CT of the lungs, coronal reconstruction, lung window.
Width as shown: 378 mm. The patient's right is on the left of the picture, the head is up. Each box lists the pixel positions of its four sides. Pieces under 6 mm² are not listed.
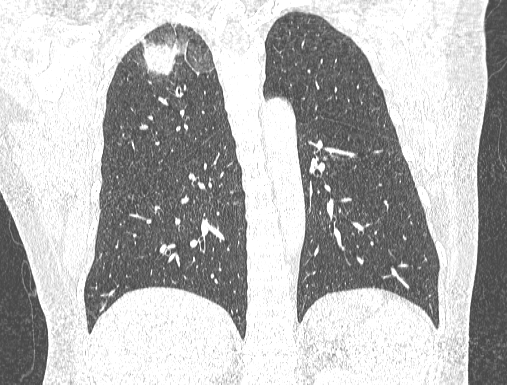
FINDINGS: Two separate areas of tumor are outlined on this plane. The tumor lies within the upper right lung, with aerated lung around it. Part 1 measures about 31 by 28 mm. Part 2 measures about 4 x 4 mm. This plane passes near the tumor's edge. Part 1. Location on the image: left=143, top=40, right=183, bottom=75. Part 2. Location on the image: left=176, top=40, right=179, bottom=43.